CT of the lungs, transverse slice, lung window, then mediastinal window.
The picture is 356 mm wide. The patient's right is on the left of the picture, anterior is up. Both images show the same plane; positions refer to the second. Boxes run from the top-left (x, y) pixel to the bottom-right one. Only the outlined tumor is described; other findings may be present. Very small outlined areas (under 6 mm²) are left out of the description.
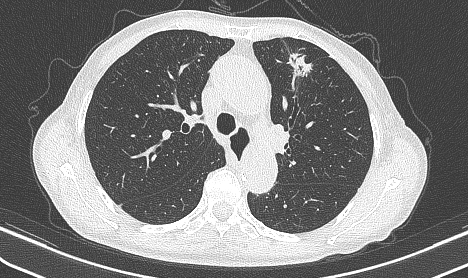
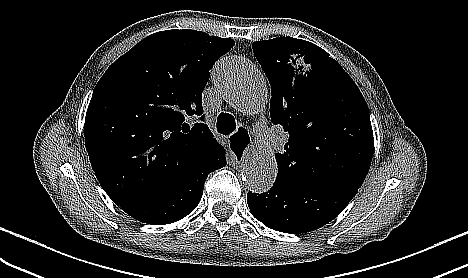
This slice shows a nodule in the left lung, surrounded by aerated lung, anteriorly, about 2.3 x 1.6 cm. Its bounding box is (288, 51) to (312, 78). Suspicious for primary lung cancer.